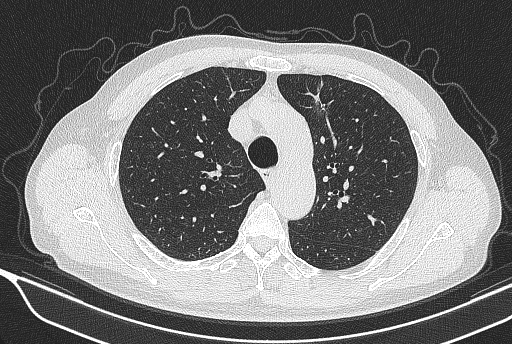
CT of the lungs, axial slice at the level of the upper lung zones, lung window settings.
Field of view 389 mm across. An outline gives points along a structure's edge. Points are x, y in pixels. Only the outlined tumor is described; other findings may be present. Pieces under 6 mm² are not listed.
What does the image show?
Nodule in the upper left lung, surrounded by aerated lung, anteriorly, about 24 by 14 mm in this plane. Concerning for primary lung cancer.
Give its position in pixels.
Its edge follows 320,83 320,95 323,102 325,104 330,104 327,105 332,107 331,111 324,111 321,107 320,114 320,107 318,107 318,112 318,106 316,104 315,109 314,102 314,96 318,92 318,86.